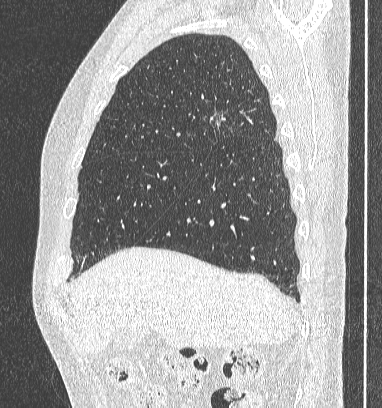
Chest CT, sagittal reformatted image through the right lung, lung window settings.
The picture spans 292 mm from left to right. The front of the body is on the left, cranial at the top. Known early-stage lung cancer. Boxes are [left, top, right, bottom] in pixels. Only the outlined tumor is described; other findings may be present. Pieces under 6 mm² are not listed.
There is a nodule within the mid right lung, with aerated lung around it, measuring about 14 x 10 mm on this plane. Only the margin of the tumor lies in this plane. It lies within [213, 114, 225, 131].